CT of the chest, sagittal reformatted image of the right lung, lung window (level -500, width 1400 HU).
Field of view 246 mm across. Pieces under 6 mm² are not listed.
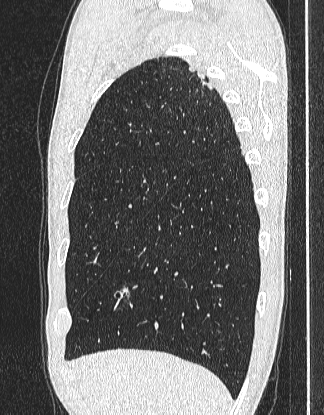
- Findings: Nodule within the lower right lung, with aerated lung around it, about 16 x 13 mm in this plane.
- Impression: Concerning for primary lung cancer.